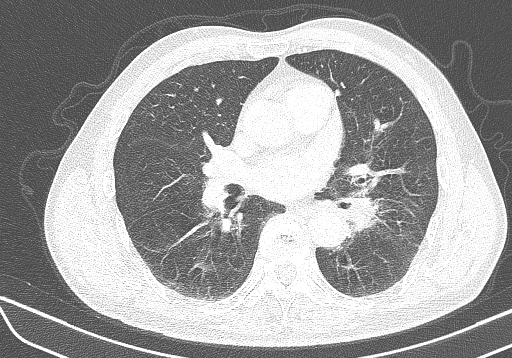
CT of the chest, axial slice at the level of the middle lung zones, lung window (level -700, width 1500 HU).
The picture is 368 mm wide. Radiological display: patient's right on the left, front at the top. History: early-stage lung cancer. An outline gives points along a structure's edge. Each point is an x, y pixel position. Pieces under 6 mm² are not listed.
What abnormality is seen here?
There is a mass in the mid left lung, measuring about 30 by 26 mm on this slice. This is the known early-stage lung cancer.
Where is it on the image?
Outline: 368,204 374,205 377,208 378,211 377,215 379,220 378,226 370,232 364,234 360,231 354,231 349,234 339,217 341,209 345,206 352,206 359,211 363,206.